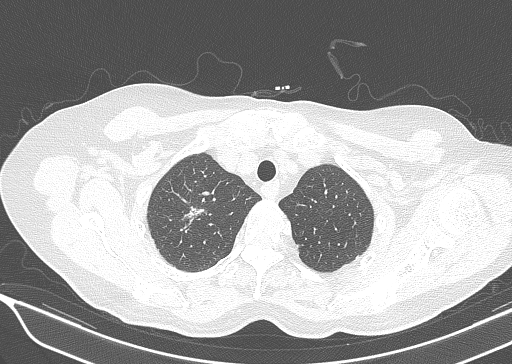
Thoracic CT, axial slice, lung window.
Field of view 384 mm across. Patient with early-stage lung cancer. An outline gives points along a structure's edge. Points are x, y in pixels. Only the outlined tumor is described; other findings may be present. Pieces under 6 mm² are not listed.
There is a lesion in the upper right lung, surrounded by aerated lung, measuring about 20 x 12 mm on this slice. Its outline runs through 190,208 193,208 196,210 199,209 203,211 205,213 205,216 203,218 200,218 197,222 191,223 188,227 185,227 183,225 184,216 188,213 188,210. In keeping with the known early-stage lung cancer.